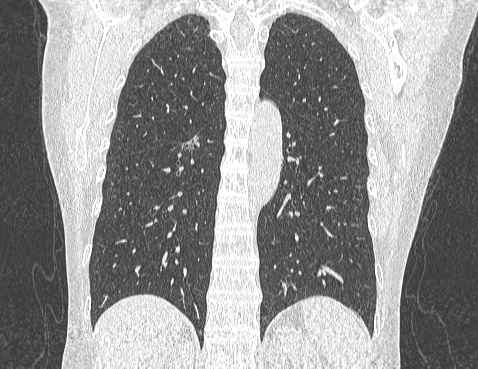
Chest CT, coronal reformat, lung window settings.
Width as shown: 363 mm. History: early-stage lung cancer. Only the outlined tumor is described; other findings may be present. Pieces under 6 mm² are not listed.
Description: A nodule is seen within the mid right lung, with aerated lung around it; it measures about 1.7 x 1.0 cm here.
Impression: This is the known early-stage lung cancer.